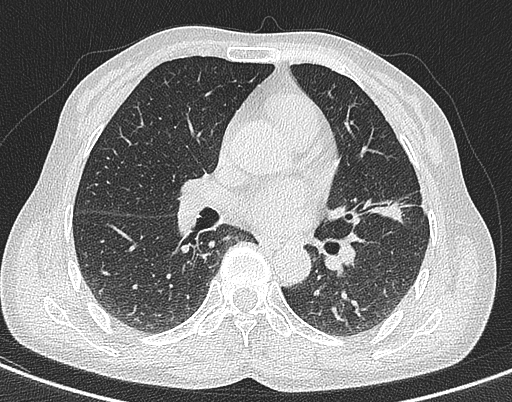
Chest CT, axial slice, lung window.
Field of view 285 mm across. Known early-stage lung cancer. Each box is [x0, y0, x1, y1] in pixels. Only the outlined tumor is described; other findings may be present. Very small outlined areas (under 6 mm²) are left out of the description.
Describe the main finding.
Solid nodule in the left lung, surrounded by aerated lung, about 18 x 14 mm in this plane. This is the known early-stage lung cancer.
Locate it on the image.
Position: [376, 200, 403, 222].